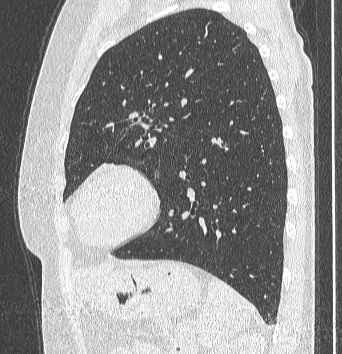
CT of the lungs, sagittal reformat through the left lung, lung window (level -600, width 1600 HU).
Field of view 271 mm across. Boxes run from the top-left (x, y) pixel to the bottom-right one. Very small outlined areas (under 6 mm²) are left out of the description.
This plane shows a lesion in the mid left lung, about 8 by 6 mm. Only the margin of the tumor lies in this plane. Its bounding box is (136, 119) to (142, 127).